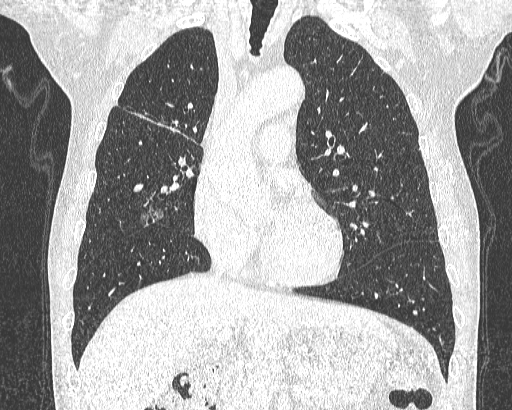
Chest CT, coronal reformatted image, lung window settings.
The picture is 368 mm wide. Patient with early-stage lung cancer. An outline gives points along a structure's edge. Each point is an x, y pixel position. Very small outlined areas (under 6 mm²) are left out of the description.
On this image: This plane shows a nodule within the right lung, with aerated lung around it, about 19 by 16 mm. Outline: 155,205 158,205 162,209 161,222 152,222 150,224 143,224 141,216 142,211 146,211 149,207 153,207.
Summary: In keeping with the known early-stage lung cancer.